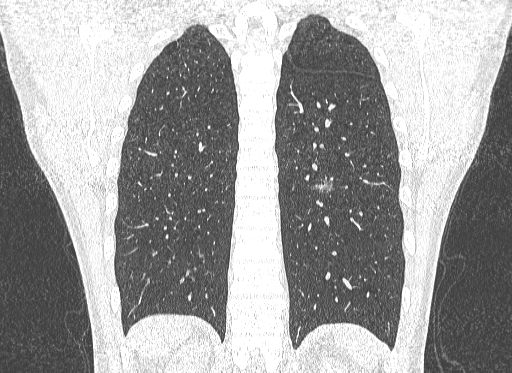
CT of the lungs, coronal reformatted image, lung window settings.
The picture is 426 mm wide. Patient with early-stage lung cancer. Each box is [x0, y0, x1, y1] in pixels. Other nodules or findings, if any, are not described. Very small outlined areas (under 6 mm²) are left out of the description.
Nodule in the mid left lung, surrounded by aerated lung, about 23 x 14 mm in this plane. It lies within [310, 178, 336, 194]. This is the known early-stage lung cancer.